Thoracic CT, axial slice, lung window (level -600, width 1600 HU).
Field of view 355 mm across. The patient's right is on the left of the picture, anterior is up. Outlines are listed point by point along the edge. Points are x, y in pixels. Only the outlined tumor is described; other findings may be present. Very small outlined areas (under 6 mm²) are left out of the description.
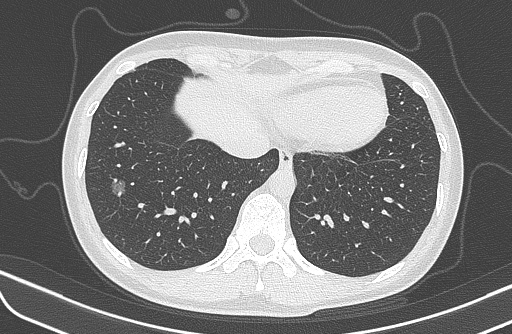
A ground-glass nodule is seen within the lower right lung, with aerated lung around it; it measures about 13 by 11 mm here. Its edge follows 115,178 118,178 124,182 126,189 125,193 118,195 113,192 111,183. Concerning for primary lung cancer.